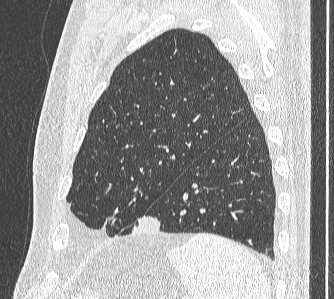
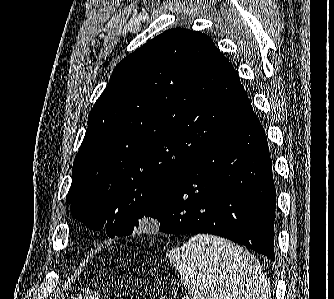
CT of the chest, sagittal reconstruction of the left lung, lung window, then mediastinal window.
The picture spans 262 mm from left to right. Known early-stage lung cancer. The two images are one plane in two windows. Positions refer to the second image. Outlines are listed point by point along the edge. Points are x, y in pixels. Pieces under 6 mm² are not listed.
Solid nodule within the lower left lung, about 25 x 18 mm in this plane. It has a median attenuation of about 35 HU. Its outline runs through (143, 215) (156, 215) (156, 217) (158, 219) (160, 219) (159, 231) (157, 231) (156, 233) (145, 232) (144, 235) (143, 233) (133, 233) (132, 229) (135, 226) (135, 224) (139, 223) (138, 219) (140, 217) (142, 217). In keeping with the known early-stage lung cancer.